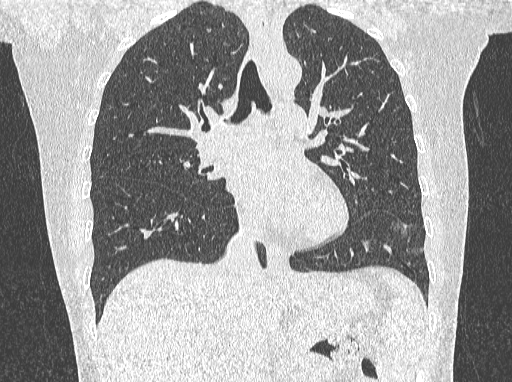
CT of the lungs, coronal reformatted image, lung window.
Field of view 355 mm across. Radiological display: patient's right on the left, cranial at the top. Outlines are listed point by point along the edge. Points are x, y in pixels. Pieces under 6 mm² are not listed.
This plane shows a nodule in the lower left lung, surrounded by aerated lung, about 7 by 7 mm. This plane passes near the tumor's edge. Its edge follows 403,224 406,225 406,230 399,231 399,225.